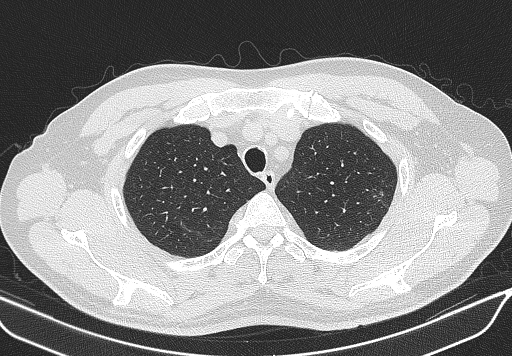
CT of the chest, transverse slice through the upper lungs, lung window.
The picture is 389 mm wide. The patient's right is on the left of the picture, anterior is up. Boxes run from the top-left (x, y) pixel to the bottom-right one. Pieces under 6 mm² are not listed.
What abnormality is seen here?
Nodule within the upper left lung, with aerated lung around it, about 5 by 5 mm in this plane. This slice lies near the lower end of the tumor.
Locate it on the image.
Its bounding box is (379, 193) to (384, 198).